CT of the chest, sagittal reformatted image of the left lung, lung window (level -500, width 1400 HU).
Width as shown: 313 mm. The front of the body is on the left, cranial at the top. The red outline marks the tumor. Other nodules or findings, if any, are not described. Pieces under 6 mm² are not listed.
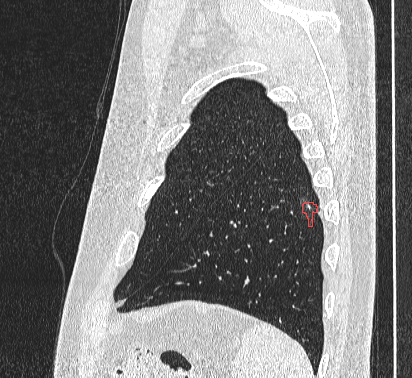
This plane shows a nodule in the left lung, surrounded by aerated lung, posteriorly, about 18 by 11 mm. This plane passes near the tumor's edge.